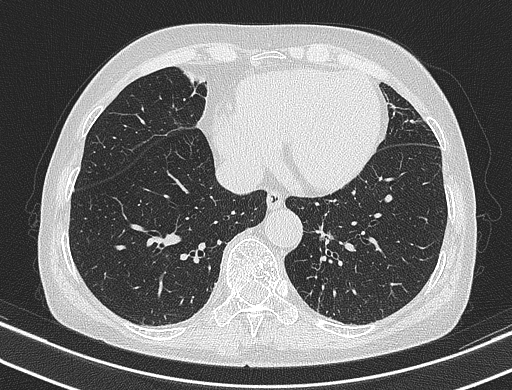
CT of the chest, axial slice, lung window.
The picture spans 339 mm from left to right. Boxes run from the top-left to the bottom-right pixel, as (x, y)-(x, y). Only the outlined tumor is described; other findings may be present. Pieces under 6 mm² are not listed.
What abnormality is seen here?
There is a nodule in the lower left lung, surrounded by aerated lung, measuring about 14 x 10 mm on this slice. Primary lung cancer should be considered.
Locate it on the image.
Location on the image: (317, 226)-(334, 242).